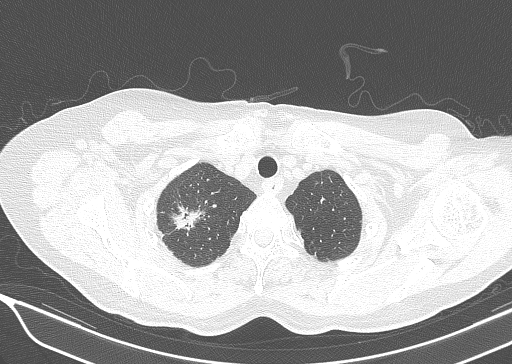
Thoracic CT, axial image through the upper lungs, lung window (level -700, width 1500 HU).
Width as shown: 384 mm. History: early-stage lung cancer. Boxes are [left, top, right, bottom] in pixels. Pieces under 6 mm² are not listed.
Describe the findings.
Lesion within the upper right lung, with aerated lung around it, about 2.6 x 2.1 cm in this plane. This is the known early-stage lung cancer.
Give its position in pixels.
Its bounding box is [170, 205, 204, 231].